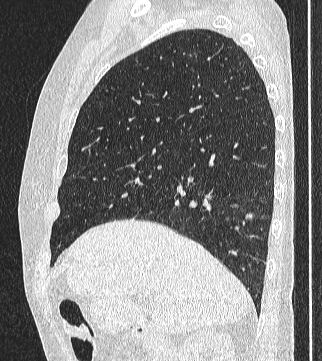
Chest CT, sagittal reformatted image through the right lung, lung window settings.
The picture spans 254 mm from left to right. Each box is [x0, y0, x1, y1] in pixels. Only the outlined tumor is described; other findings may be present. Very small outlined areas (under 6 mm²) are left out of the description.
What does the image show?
Nodule within the lower right lung, with aerated lung around it, toward the back, about 8 by 6 mm in this plane. Only the margin of the tumor lies in this plane.
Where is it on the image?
Its bounding box is [245, 213, 254, 218].